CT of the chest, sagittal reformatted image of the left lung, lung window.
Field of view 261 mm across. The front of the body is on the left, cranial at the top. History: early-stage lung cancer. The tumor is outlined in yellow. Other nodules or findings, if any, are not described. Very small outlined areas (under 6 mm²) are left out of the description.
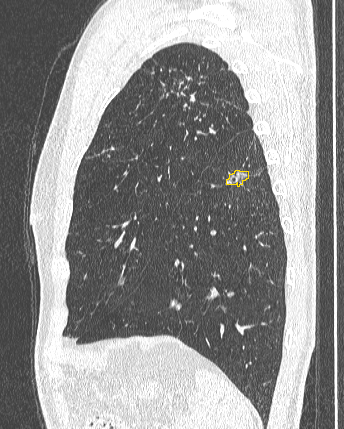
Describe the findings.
Nodule in the mid left lung, surrounded by aerated lung, toward the back, about 18 x 11 mm in this plane. This is the known early-stage lung cancer.